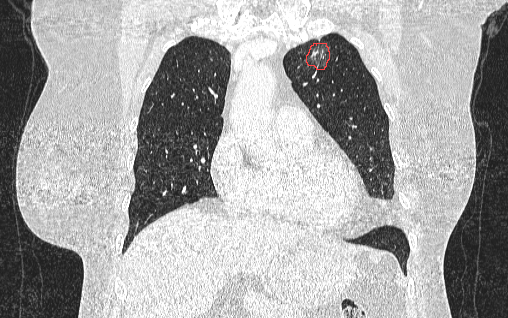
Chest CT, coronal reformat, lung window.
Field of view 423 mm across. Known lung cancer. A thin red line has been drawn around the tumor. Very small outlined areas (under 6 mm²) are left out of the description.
On this image: A lesion is seen in the upper left lung, surrounded by aerated lung; it measures about 22 by 20 mm here.
IMPRESSION: This is the known lung cancer.